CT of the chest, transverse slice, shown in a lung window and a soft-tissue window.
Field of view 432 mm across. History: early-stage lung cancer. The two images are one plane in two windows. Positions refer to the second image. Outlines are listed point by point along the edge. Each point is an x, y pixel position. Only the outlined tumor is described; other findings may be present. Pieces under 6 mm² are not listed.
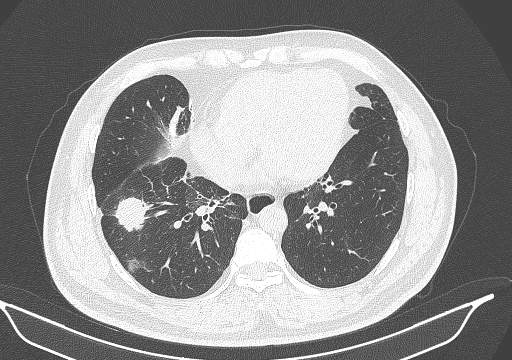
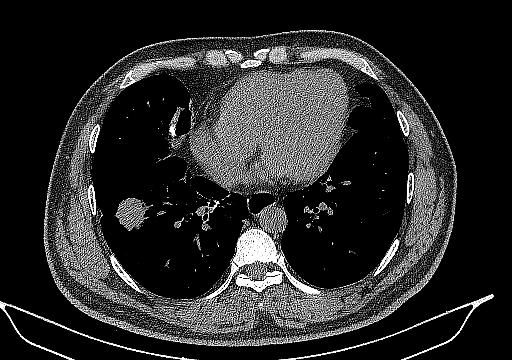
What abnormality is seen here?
This slice shows a solid mass within the lower right lung, with aerated lung around it, about 3.2 x 2.8 cm. In keeping with the known early-stage lung cancer.
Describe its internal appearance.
It has a median attenuation of about 30 HU.
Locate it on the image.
Outline: 128,196 140,200 141,204 146,205 147,208 143,217 145,220 144,223 137,229 126,233 120,219 116,218 114,212 116,210 115,208 117,206 117,202 125,200.